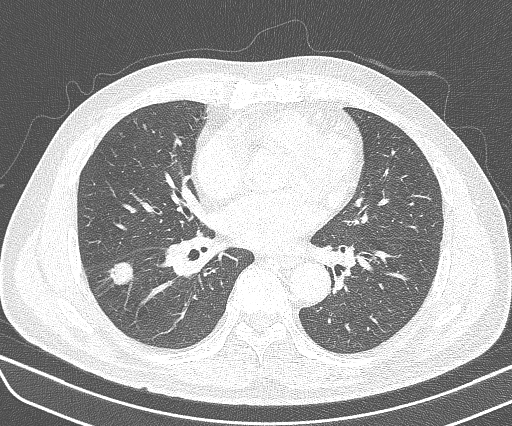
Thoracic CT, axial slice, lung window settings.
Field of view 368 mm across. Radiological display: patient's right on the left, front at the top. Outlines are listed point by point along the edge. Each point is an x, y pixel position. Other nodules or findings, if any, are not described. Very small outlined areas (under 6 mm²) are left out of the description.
Description: There is a solid nodule within the right lung, with aerated lung around it, measuring about 19 by 17 mm on this slice. Its edge follows 120,262 129,264 132,269 131,272 132,275 130,280 128,281 128,283 125,283 123,285 113,283 111,281 112,277 111,269.
Impression: Concerning for primary lung cancer.